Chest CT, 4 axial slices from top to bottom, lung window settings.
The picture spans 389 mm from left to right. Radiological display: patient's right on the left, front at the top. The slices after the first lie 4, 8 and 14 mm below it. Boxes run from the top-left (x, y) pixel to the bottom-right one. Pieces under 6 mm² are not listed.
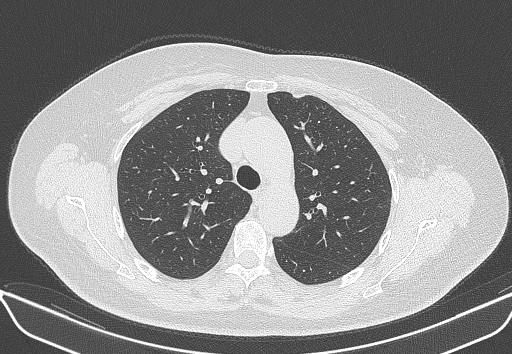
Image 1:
There is a nodule within the upper left lung, measuring about 9 x 6 mm on this slice. This slice lies near the upper end of the tumor. Position: (378, 204) to (387, 211).
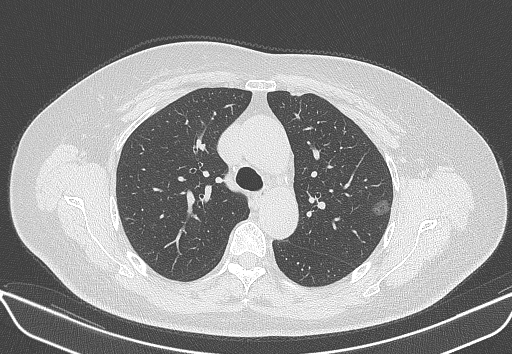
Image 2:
The nodule measures about 14 by 13 mm here. Position: (373, 199) to (389, 215).
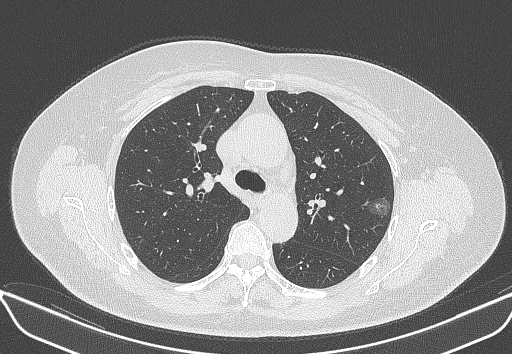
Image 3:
A nodule is seen within the left lung, with aerated lung around it; it measures about 1.6 x 1.4 cm here. Its bounding box is (370, 198) to (389, 215).
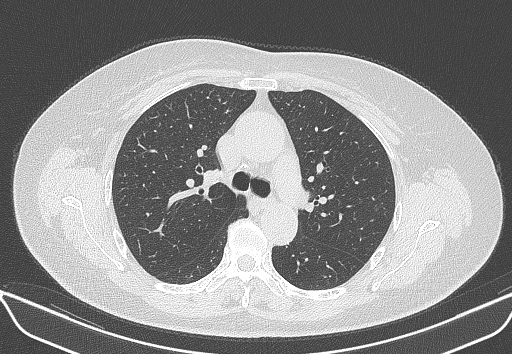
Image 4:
At this level it is about 13 x 9 mm. It lies within (372, 202) to (387, 214).
Summary: Nodule measuring 16 by 14 mm on its widest slice and 17 mm from top to bottom, volume about 1.7 mL. Suspicious for primary lung cancer.